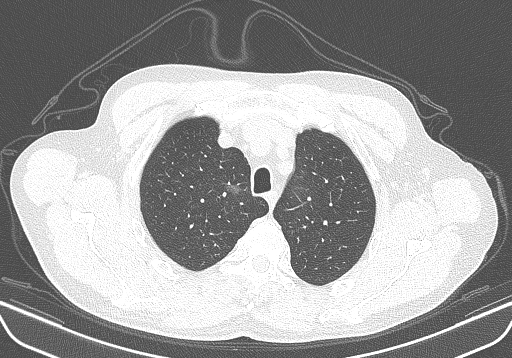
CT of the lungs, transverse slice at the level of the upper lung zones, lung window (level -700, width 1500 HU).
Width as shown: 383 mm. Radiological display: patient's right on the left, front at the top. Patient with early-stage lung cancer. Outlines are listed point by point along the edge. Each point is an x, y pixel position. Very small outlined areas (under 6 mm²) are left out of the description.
A nodule is seen in the upper right lung; it measures about 23 by 14 mm here. Outline: (224, 172) (226, 172) (227, 176) (225, 179) (230, 182) (231, 185) (236, 183) (241, 187) (239, 193) (235, 194) (232, 191) (226, 191) (223, 187) (224, 184) (221, 183) (221, 180) (225, 179) (221, 178) (220, 175) (218, 180) (214, 180) (217, 175). In keeping with the known early-stage lung cancer.